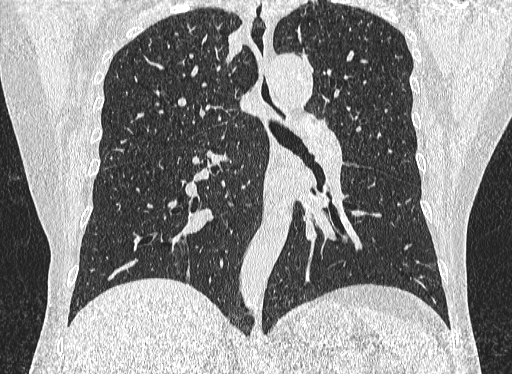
Thoracic CT, coronal reconstruction, lung window settings.
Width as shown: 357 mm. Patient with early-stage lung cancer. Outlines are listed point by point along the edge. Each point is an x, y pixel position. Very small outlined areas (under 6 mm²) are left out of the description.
Findings: There is a solid lesion in the upper right lung, measuring about 24 x 15 mm on this plane. Outline: 218,29 220,29 222,33 231,32 241,37 242,51 239,55 230,55 230,46 226,41 225,37 221,36 217,32.
Impression: In keeping with the known early-stage lung cancer.